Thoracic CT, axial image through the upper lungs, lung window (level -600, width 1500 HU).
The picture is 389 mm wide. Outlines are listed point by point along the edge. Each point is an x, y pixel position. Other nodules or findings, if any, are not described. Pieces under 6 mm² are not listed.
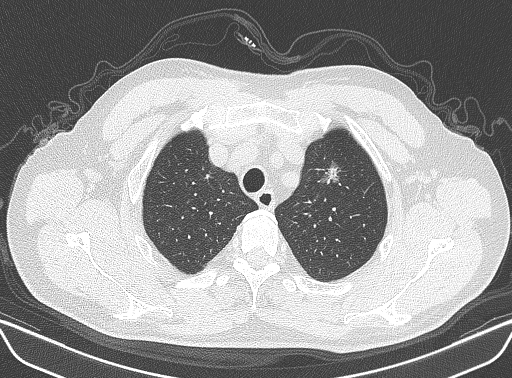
There is a nodule in the upper left lung, surrounded by aerated lung, measuring about 2.0 x 1.4 cm on this slice. Its edge follows 332,162 335,162 337,166 337,173 339,178 337,180 338,182 331,184 320,183 319,179 325,173 325,170 330,167 330,164. Suspicious for primary lung cancer.